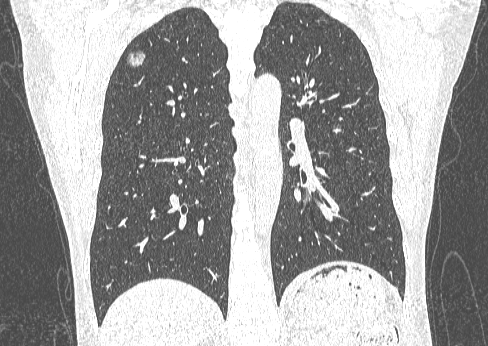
Thoracic CT, coronal reconstruction, lung window (level -700, width 1500 HU).
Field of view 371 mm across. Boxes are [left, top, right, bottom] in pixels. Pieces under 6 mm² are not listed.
On this image: There is a nodule in the upper right lung, surrounded by aerated lung, measuring about 18 x 16 mm on this plane. Its bounding box is [127, 49, 145, 69].
Summary: Primary lung cancer should be considered.